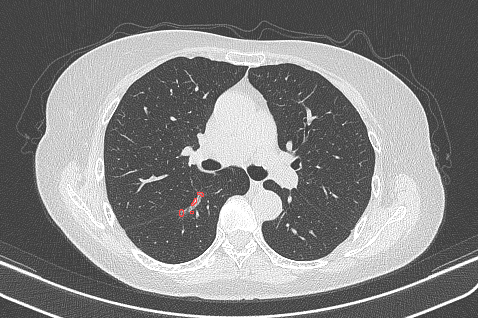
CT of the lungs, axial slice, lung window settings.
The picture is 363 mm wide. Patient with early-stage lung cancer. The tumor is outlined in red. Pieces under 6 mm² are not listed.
Findings: There is a nodule within the mid right lung, with aerated lung around it, toward the back, measuring about 5 by 2 mm on this slice. The tumor is larger on the slices below.